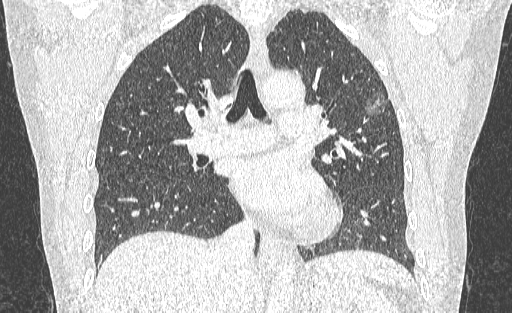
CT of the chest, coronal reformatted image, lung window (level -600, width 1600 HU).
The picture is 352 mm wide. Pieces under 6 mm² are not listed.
{"findings": "A nodule is seen in the left lung; it measures about 23 by 15 mm here.", "impression": "Concerning for primary lung cancer."}